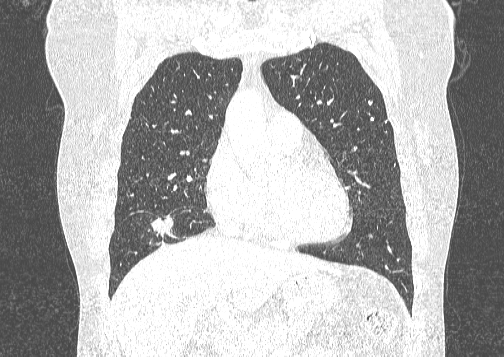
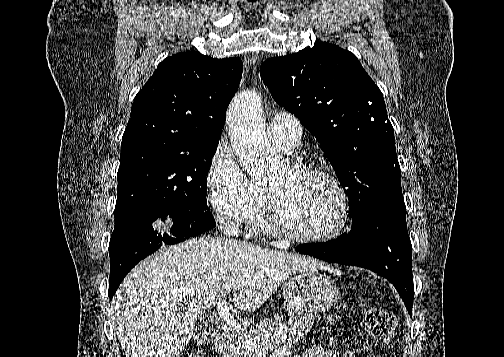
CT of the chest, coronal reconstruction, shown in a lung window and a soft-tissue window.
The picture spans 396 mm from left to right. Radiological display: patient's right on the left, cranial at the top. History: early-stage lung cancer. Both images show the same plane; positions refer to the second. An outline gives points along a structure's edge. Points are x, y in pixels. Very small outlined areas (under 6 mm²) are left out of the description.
On this image: Solid nodule within the lower right lung, with aerated lung around it, about 22 x 19 mm in this plane. It has a median density of about 35 HU. Its edge follows 168,215 171,215 173,222 171,229 171,235 164,235 163,237 158,238 157,237 158,231 156,228 153,227 153,219 164,219 165,218 166,219.
Conclusion: In keeping with the known early-stage lung cancer.